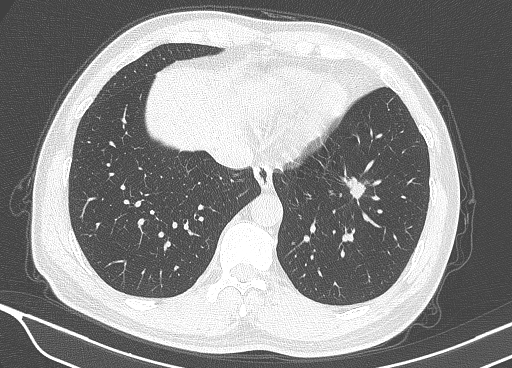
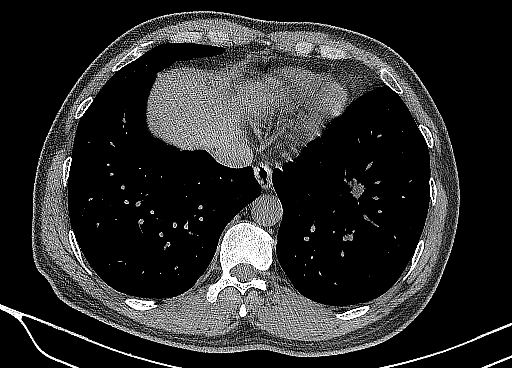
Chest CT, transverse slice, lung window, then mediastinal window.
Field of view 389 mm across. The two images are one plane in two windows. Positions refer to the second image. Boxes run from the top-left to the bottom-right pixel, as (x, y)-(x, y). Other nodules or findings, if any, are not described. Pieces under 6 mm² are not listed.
- Findings: There is a solid nodule in the lower left lung, surrounded by aerated lung, measuring about 20 x 14 mm on this slice.
- Position: (346, 177)-(366, 201).
- Impression: Primary lung cancer should be considered.